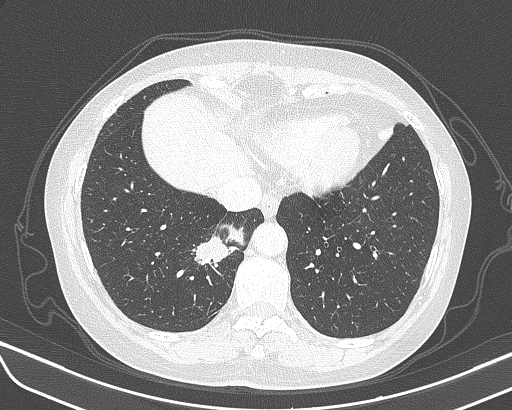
Chest CT, axial image through the lower lungs, lung window (level -650, width 1500 HU).
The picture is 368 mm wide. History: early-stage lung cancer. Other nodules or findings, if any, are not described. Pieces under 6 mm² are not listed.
FINDINGS: This slice shows a solid lesion in the lower right lung, about 2.7 x 2.3 cm.
Impression: In keeping with the known early-stage lung cancer.